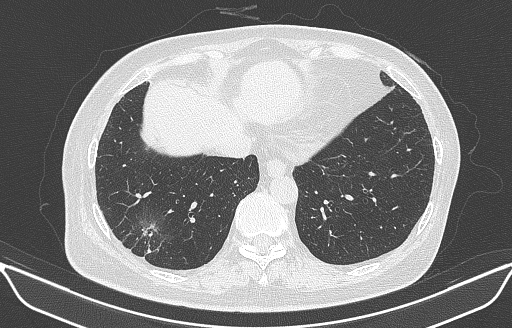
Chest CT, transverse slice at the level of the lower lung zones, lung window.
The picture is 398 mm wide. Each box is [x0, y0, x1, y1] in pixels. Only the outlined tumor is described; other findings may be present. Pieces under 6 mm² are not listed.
There is a nodule within the lower right lung, with aerated lung around it, posteriorly, measuring about 14 x 14 mm on this slice. It lies within [143, 222, 160, 239]. Suspicious for primary lung cancer.